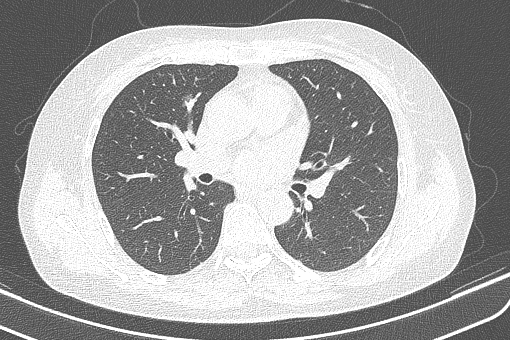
CT of the chest, 4 axial slices from top to bottom, lung window settings.
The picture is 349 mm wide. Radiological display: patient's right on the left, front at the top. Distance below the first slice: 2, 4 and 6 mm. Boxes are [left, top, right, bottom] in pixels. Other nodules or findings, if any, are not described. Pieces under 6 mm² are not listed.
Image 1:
There is a nodule within the mid right lung, with aerated lung around it, toward the front, measuring about 11 by 7 mm on this slice. Location on the image: [181, 95, 192, 108].
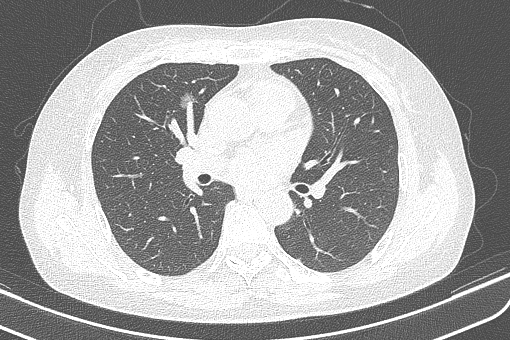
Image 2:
It measures about 12 by 10 mm on this slice. Its bounding box is [180, 93, 195, 108].
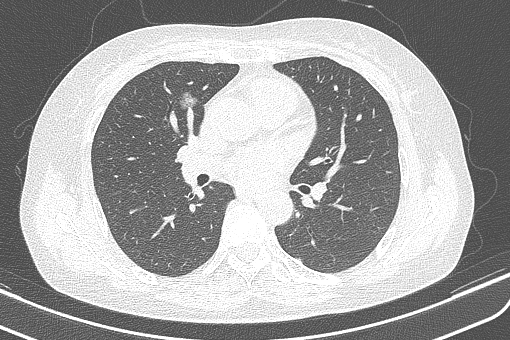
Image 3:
At this level it is about 14 x 12 mm. Location on the image: [178, 92, 197, 109].
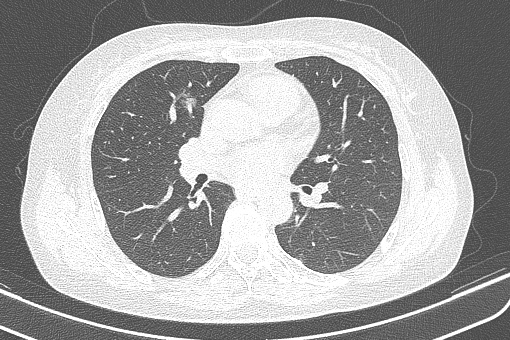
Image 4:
At this level it is about 13 by 10 mm. Its bounding box is [180, 94, 197, 108].
Impression: Nodule measuring 14 by 12 mm on its widest slice and 11 mm from top to bottom, volume about 0.75 mL. Primary lung cancer should be considered.